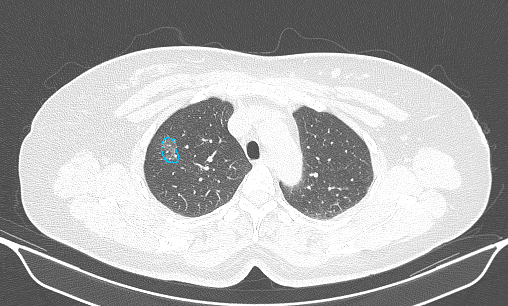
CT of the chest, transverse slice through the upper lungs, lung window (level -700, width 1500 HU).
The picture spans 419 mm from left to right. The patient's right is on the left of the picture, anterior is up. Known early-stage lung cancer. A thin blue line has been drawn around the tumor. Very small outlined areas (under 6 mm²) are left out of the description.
A nodule is seen within the upper right lung, with aerated lung around it; it measures about 21 by 13 mm here. This is the known early-stage lung cancer.